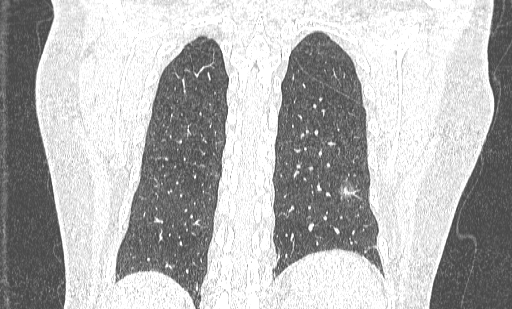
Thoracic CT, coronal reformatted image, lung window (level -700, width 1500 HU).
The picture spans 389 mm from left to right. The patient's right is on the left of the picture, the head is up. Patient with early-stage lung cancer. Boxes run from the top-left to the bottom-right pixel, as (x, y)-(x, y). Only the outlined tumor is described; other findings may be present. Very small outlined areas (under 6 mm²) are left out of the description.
There is a nodule in the lower left lung, surrounded by aerated lung, measuring about 16 by 14 mm on this plane. Position: (338, 180)-(358, 196). In keeping with the known early-stage lung cancer.